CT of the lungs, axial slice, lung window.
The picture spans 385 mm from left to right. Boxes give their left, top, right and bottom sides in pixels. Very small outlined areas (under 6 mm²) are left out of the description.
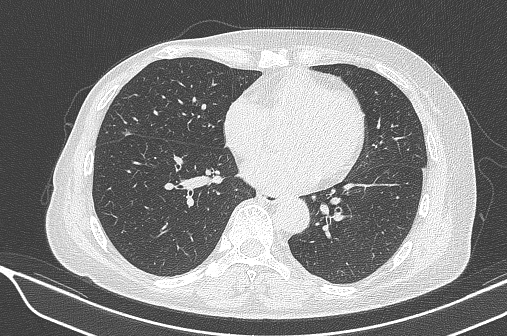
Description: A nodule is seen within the lower right lung, with aerated lung around it; it measures about 10 by 7 mm here. Its bounding box is left=122, top=127, right=134, bottom=136.
Summary: Primary lung cancer should be considered.